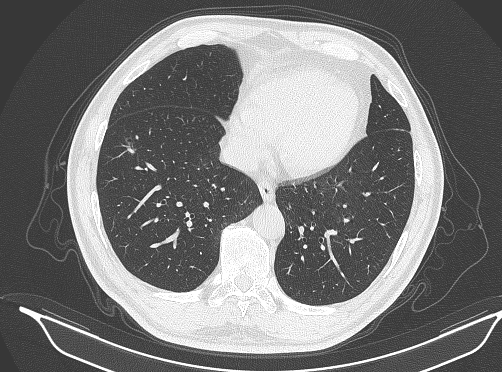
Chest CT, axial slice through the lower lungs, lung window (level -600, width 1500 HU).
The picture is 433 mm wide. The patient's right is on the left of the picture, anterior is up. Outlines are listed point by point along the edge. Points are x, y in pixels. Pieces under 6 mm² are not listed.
A pure ground-glass nodule is seen within the lower right lung, with aerated lung around it; it measures about 15 by 10 mm here. Outline: 126,138 131,138 134,142 135,151 133,153 131,153 127,150 124,146 125,143 124,140. Primary lung cancer should be considered.